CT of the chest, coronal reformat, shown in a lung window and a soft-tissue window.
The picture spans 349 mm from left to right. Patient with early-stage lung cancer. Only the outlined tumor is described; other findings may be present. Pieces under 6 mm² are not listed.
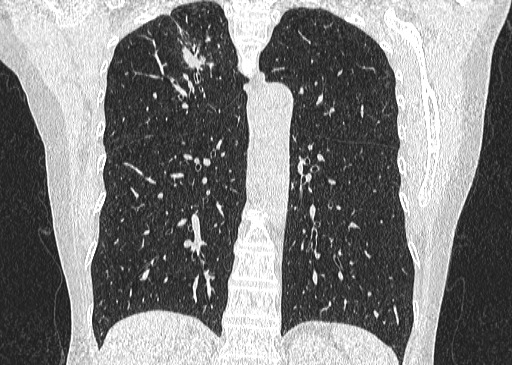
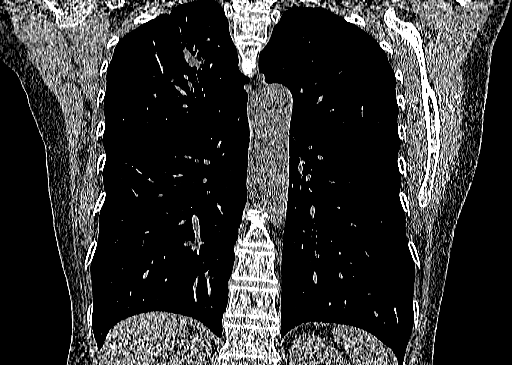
There is a nodule within the upper right lung, measuring about 22 x 14 mm on this plane. In keeping with the known early-stage lung cancer.